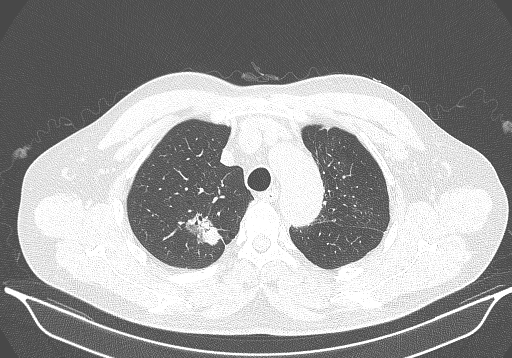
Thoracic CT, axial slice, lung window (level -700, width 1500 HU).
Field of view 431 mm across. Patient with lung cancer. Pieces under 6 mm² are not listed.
- Findings: A mass is seen within the upper right lung, posteriorly; it measures about 34 x 25 mm here.
- Impression: In keeping with the known lung cancer.